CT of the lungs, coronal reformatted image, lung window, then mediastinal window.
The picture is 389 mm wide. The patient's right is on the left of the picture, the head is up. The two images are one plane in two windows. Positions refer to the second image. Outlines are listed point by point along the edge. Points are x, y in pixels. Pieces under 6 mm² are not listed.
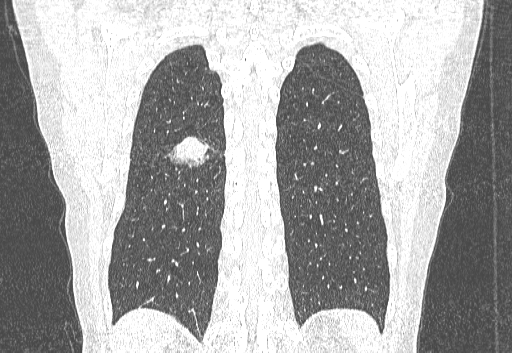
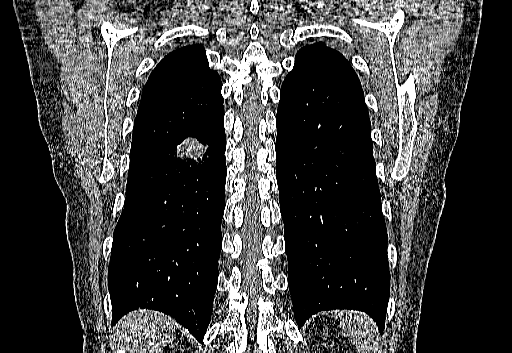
Mass within the mid right lung, with aerated lung around it, about 32 x 27 mm in this plane. Its outline runs through (192, 136) (203, 143) (208, 143) (209, 145) (209, 148) (206, 150) (208, 154) (208, 160) (203, 163) (200, 169) (197, 169) (194, 165) (193, 166) (183, 166) (180, 164) (176, 165) (169, 157) (170, 151) (174, 149) (174, 143) (182, 142) (184, 138). Concerning for primary lung cancer.